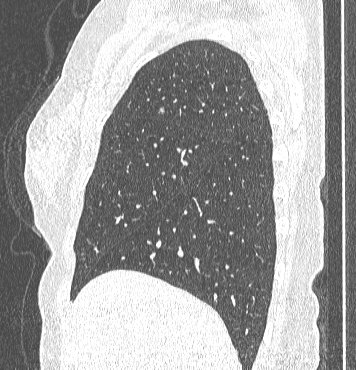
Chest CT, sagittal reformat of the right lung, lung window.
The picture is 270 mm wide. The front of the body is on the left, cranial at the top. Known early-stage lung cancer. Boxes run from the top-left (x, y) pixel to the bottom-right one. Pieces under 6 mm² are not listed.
A nodule is seen in the right lung, surrounded by aerated lung; it measures about 11 by 8 mm here. Position: (158, 104) to (168, 115). This is the known early-stage lung cancer.